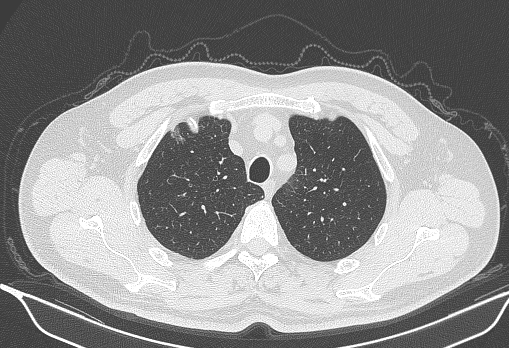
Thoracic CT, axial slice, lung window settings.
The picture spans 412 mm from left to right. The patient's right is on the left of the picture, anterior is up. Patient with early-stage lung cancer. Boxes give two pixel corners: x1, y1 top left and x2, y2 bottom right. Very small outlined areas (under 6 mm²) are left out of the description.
- Findings: A nodule is seen within the upper right lung, with aerated lung around it, toward the front; it measures about 1.5 x 1.0 cm here.
- Position: x1=171 y1=129 x2=186 y2=143.
- Impression: In keeping with the known early-stage lung cancer.